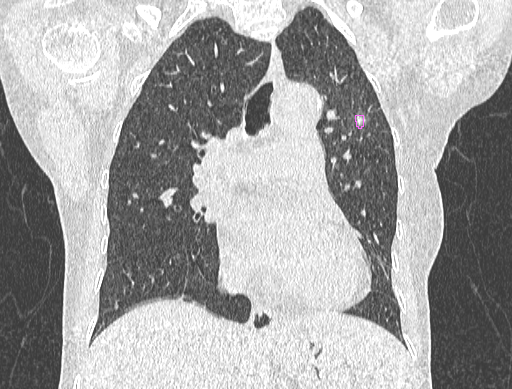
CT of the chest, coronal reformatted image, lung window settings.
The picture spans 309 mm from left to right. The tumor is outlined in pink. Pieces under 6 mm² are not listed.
- Findings: This plane shows a nodule within the left lung, with aerated lung around it, about 8 x 5 mm. Only the margin of the tumor lies in this plane.